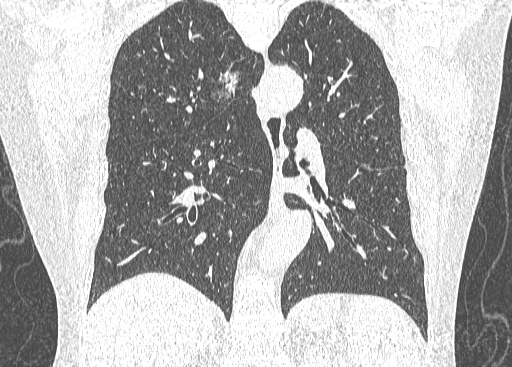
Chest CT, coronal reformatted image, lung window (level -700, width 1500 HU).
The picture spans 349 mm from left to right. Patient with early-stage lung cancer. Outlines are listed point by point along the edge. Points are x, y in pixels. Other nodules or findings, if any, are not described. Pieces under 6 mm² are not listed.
FINDINGS: Nodule within the upper right lung, about 2.8 x 1.6 cm in this plane. Outline: (228, 69) (231, 69) (233, 72) (234, 70) (240, 70) (240, 81) (237, 88) (232, 91) (232, 97) (229, 102) (226, 102) (223, 97) (217, 102) (214, 99) (217, 84) (220, 81) (221, 76).
IMPRESSION: In keeping with the known early-stage lung cancer.